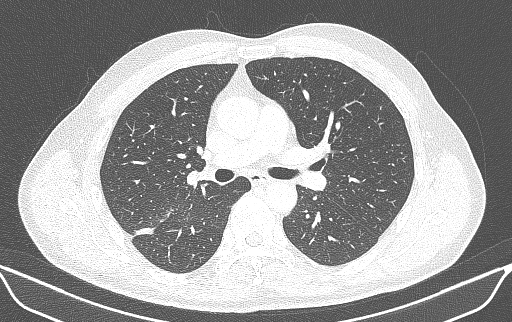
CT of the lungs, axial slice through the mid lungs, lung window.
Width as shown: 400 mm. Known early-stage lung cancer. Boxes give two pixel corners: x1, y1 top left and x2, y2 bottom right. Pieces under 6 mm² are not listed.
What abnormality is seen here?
The outlined tumor is cut in three separate parts on this slice. The tumor lies in the mid right lung, surrounded by aerated lung, posteriorly. Part 1 measures about 17 by 6 mm. Part 2 measures about 10 x 6 mm. Part 3 measures about 6 x 5 mm. The tumor is larger on the slices above.
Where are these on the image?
Part 1. Position: x1=139 y1=226 x2=159 y2=235. Part 2. Location on the image: x1=162 y1=217 x2=173 y2=225. Part 3. Its bounding box is x1=184 y1=217 x2=190 y2=222.